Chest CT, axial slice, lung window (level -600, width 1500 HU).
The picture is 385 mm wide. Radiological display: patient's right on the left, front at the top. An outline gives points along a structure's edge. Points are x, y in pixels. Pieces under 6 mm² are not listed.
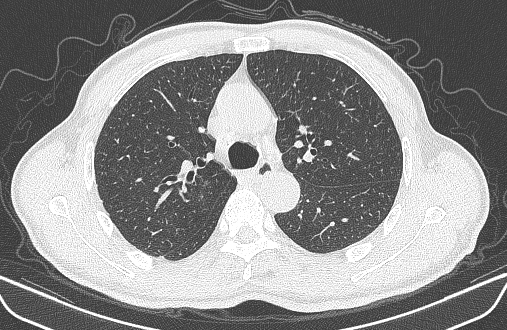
On this image: Nodule in the right lung, about 18 by 8 mm in this plane. Its outline runs through 210,180 213,183 211,185 209,184 202,189 204,192 203,194 204,198 200,200 198,198 200,194 198,190 202,187 201,185 205,181 208,182.
Impression: Concerning for primary lung cancer.